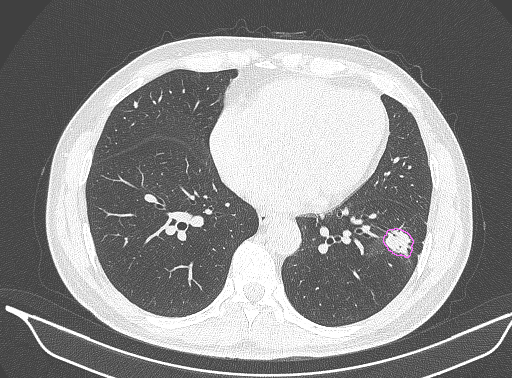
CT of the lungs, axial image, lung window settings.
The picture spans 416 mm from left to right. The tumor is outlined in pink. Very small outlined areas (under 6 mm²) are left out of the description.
{"findings": "There is a solid nodule within the left lung, with aerated lung around it, measuring about 26 x 20 mm on this slice.", "impression": "Primary lung cancer should be considered."}